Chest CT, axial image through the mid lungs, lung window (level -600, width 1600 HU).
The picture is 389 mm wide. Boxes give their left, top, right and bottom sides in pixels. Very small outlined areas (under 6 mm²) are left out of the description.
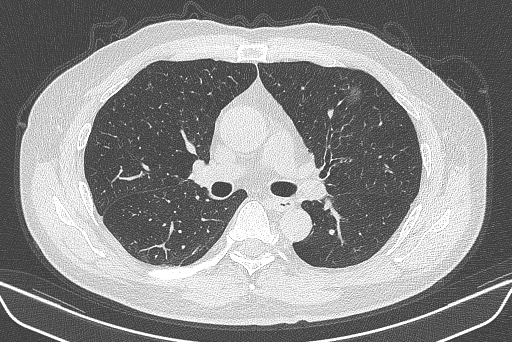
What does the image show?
A ground-glass nodule is seen within the mid left lung, with aerated lung around it, toward the front; it measures about 21 x 14 mm here. Concerning for primary lung cancer.
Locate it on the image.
It lies within left=345, top=81, right=363, bottom=107.